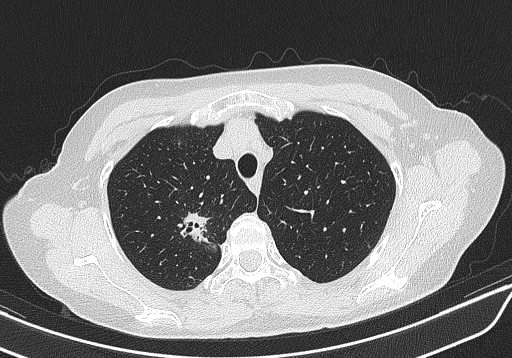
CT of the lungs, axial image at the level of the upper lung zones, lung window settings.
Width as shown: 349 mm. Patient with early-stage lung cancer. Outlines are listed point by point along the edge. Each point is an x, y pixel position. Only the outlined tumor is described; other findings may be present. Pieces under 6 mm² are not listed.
{"findings": "A nodule is seen within the upper right lung; it measures about 22 x 16 mm here.", "position": "192,212 200,216 204,215 206,221 204,225 205,236 202,242 200,243 193,239 189,234 187,229 188,226 183,221 184,218.", "impression": "This is the known early-stage lung cancer."}